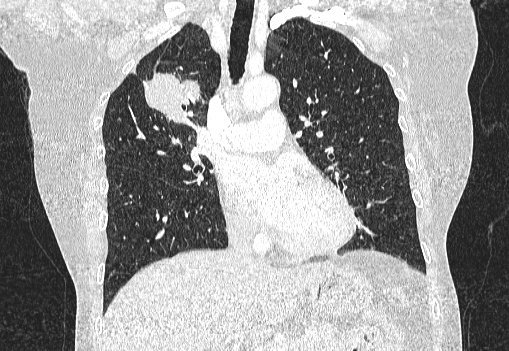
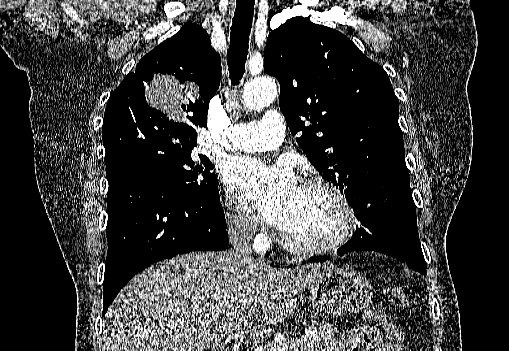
CT of the chest, coronal reconstruction, lung window, then mediastinal window.
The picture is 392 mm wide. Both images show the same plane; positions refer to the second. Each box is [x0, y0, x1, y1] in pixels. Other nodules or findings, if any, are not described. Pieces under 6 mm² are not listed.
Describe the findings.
This plane shows a solid mass within the right lung, with aerated lung around it, about 48 by 41 mm. Concerning for primary lung cancer.
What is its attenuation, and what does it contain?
It has a median attenuation of about 40 HU.
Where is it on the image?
It lies within [144, 70, 198, 125].